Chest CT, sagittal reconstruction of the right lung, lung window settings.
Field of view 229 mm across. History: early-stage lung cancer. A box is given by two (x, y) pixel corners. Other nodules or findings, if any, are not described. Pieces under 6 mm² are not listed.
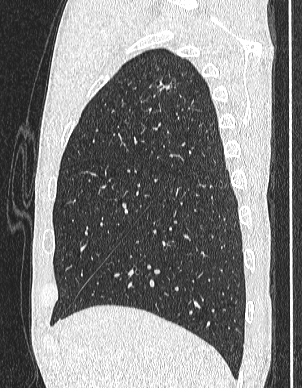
On this image: Nodule in the upper right lung, surrounded by aerated lung, about 1.8 x 1.5 cm in this plane. It lies within (157, 76)-(177, 94).
Conclusion: This is the known early-stage lung cancer.